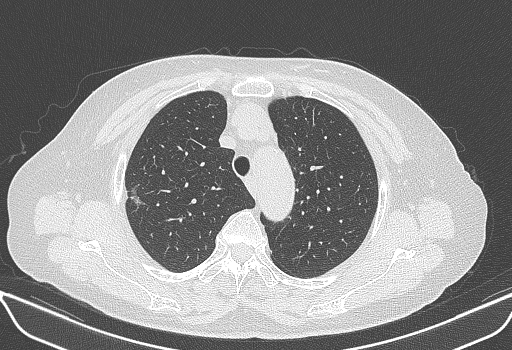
Thoracic CT, transverse slice, lung window.
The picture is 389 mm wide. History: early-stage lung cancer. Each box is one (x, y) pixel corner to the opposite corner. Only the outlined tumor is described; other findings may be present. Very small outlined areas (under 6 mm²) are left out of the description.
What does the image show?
Two separate areas of tumor are outlined on this slice. The tumor lies in the right lung, surrounded by aerated lung. Part 1 measures about 13 by 8 mm. Part 2 measures about 5 by 5 mm. The tumor is larger on the slices below.
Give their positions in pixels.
Part 1. It lies within (132, 188) to (143, 202). Part 2. Its bounding box is (140, 187) to (145, 192).